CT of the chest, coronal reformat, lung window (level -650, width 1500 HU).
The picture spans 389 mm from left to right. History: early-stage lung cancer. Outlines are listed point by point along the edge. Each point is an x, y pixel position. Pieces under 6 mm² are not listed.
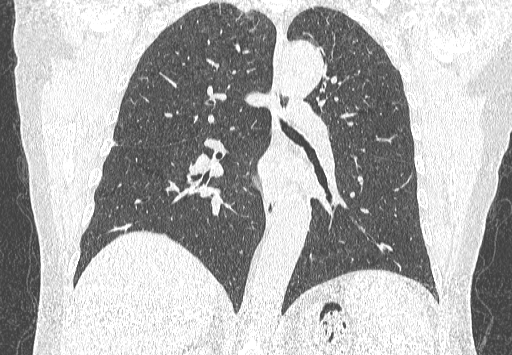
FINDINGS: This plane shows a nodule in the upper right lung, surrounded by aerated lung, about 13 by 12 mm. Its edge follows (196, 20) (199, 20) (201, 22) (202, 21) (206, 22) (205, 25) (207, 29) (206, 32) (202, 33) (196, 32) (195, 28).
Impression: In keeping with the known early-stage lung cancer.